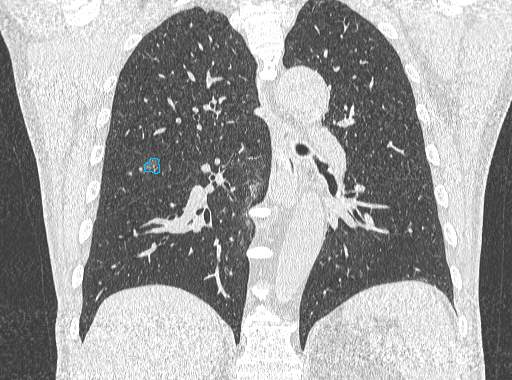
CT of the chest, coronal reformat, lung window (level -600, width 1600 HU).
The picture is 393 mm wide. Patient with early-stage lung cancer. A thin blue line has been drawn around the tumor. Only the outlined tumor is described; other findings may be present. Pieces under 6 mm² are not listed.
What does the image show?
There is a nodule within the mid right lung, with aerated lung around it, measuring about 12 x 11 mm on this plane. Only the margin of the tumor lies in this plane.